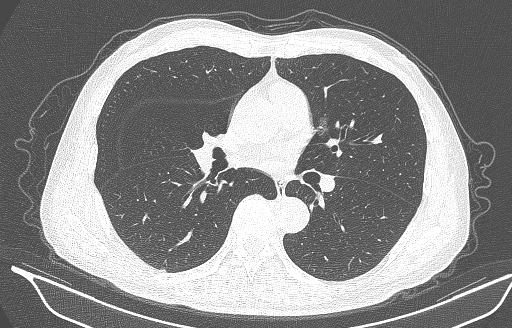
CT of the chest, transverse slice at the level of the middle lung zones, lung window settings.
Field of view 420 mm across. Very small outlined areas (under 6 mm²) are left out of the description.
On this image: Nodule within the mid left lung, with aerated lung around it, about 1.6 x 1.0 cm in this plane.
Conclusion: Primary lung cancer should be considered.